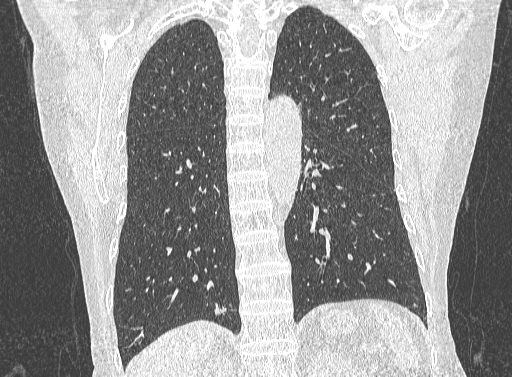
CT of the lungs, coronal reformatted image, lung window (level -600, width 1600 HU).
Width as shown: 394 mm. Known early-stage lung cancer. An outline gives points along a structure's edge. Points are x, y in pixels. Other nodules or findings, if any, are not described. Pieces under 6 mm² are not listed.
Description: Nodule within the lower right lung, with aerated lung around it, about 12 x 8 mm in this plane. Outline: 218,305 225,305 226,309 223,313 220,313 218,316 215,316 214,311.
Summary: In keeping with the known early-stage lung cancer.